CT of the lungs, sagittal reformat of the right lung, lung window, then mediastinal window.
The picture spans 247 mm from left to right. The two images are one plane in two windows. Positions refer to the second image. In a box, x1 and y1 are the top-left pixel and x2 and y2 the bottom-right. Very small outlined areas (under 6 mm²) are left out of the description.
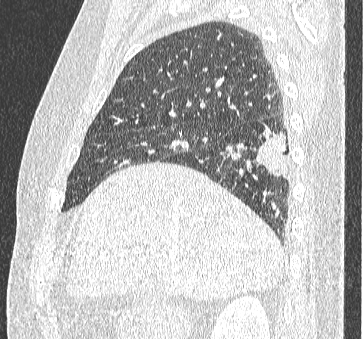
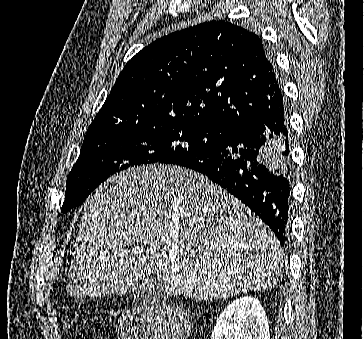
Description: There is a solid mass within the right lung, posteriorly, measuring about 31 by 24 mm on this plane. It has a median attenuation of about 45 HU. Position: x1=255 y1=133 x2=287 y2=175.
Impression: Primary lung cancer should be considered.